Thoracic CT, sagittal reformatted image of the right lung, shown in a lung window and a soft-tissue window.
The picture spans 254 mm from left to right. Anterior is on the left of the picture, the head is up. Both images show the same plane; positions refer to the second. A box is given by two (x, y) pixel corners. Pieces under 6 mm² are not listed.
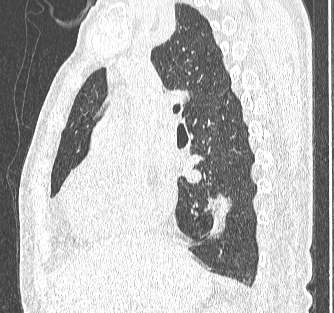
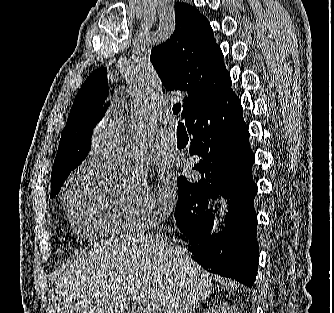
On this image: This plane shows a solid nodule within the lower right lung, posteriorly, about 3.5 x 1.9 cm. Its bounding box is (207, 191)-(230, 236).
Impression: Suspicious for primary lung cancer.